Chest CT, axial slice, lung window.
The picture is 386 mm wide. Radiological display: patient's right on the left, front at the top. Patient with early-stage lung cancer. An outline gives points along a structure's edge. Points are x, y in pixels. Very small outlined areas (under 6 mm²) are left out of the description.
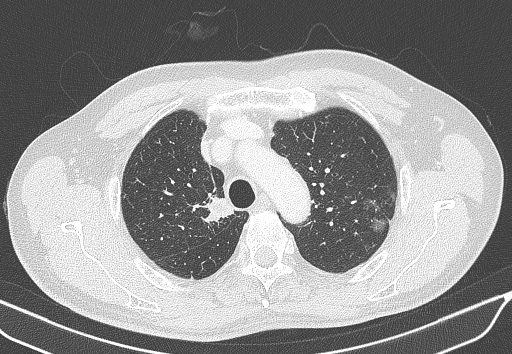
- Findings: A lesion is seen within the upper left lung, with aerated lung around it; it measures about 27 x 14 mm here. The tumor is larger on the slices below.
- Position: 369,197 372,197 376,202 376,207 379,210 379,216 382,219 387,220 386,227 383,229 376,230 371,226 372,222 369,221 366,217 367,213 364,202.